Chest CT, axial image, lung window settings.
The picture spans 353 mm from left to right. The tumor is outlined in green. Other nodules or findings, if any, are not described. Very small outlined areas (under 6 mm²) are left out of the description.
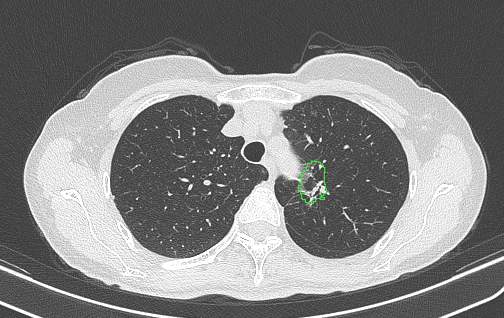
Findings: There is a lesion within the upper left lung, measuring about 29 by 19 mm on this slice.
Conclusion: Primary lung cancer should be considered.